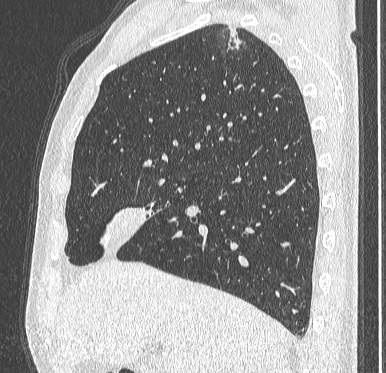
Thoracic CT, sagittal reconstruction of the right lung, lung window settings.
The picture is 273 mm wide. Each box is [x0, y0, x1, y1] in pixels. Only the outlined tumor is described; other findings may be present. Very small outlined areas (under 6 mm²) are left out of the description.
FINDINGS: Nodule within the upper right lung, about 24 by 20 mm in this plane. Location on the image: [218, 27, 246, 53].
Conclusion: Primary lung cancer should be considered.